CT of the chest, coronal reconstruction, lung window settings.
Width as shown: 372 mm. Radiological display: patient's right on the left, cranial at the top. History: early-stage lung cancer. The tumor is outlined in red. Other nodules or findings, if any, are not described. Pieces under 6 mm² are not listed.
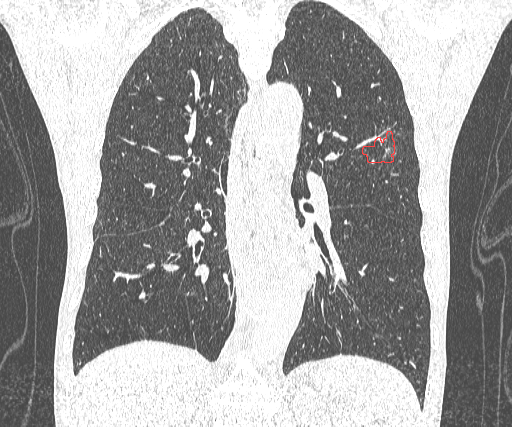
This plane shows a nodule in the mid left lung, surrounded by aerated lung, about 2.7 x 2.3 cm. This is the known early-stage lung cancer.